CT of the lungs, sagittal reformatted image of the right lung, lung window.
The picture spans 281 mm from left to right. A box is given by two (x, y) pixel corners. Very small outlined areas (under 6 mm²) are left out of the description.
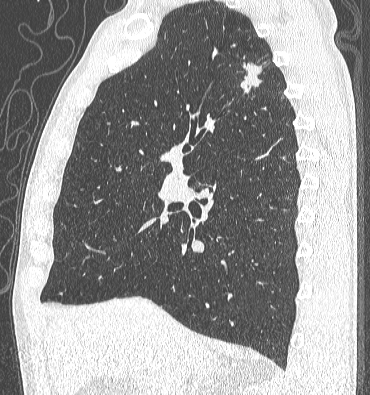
Description: There is a solid nodule in the upper right lung, surrounded by aerated lung, toward the back, measuring about 2.7 x 2.0 cm on this plane. It lies within (241, 62)-(264, 95).
IMPRESSION: Concerning for primary lung cancer.